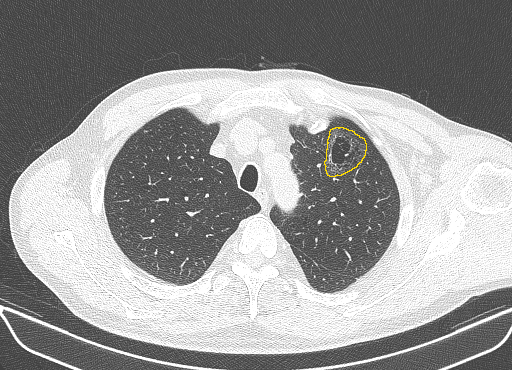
Thoracic CT, axial image through the upper lungs, lung window (level -650, width 1500 HU).
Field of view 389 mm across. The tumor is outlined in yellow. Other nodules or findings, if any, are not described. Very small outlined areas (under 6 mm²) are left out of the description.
A mass is seen within the upper left lung, with aerated lung around it, toward the front; it measures about 3.8 x 3.3 cm here. Primary lung cancer should be considered.